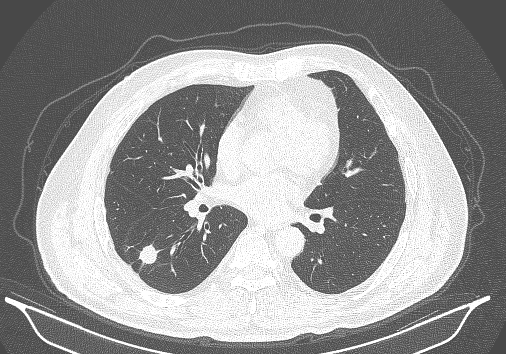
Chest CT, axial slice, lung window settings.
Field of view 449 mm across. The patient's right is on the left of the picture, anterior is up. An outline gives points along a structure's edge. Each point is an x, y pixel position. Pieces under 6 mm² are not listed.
FINDINGS: Solid nodule within the mid right lung, with aerated lung around it, posteriorly, about 20 by 18 mm in this plane. Its edge follows 149,245 152,246 154,249 158,250 159,252 157,259 151,264 141,262 138,257 138,255 143,247.
Impression: Suspicious for primary lung cancer.